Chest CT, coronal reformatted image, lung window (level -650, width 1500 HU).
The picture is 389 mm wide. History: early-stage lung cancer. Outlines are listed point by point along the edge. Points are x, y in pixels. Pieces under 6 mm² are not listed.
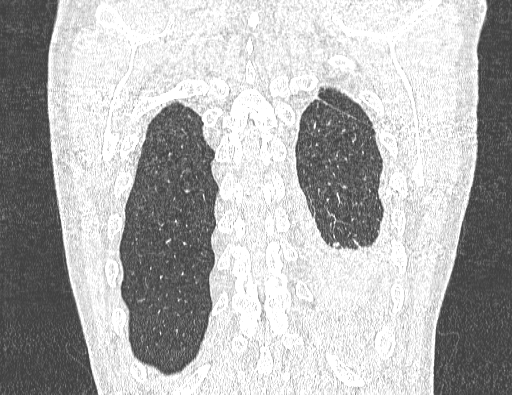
On this image: Nodule within the mid right lung, with aerated lung around it, about 9 x 8 mm in this plane. Only the margin of the tumor lies in this plane. Its edge follows (159, 167) (164, 168) (167, 167) (168, 168) (167, 173) (165, 173) (164, 175) (159, 173) (158, 171).